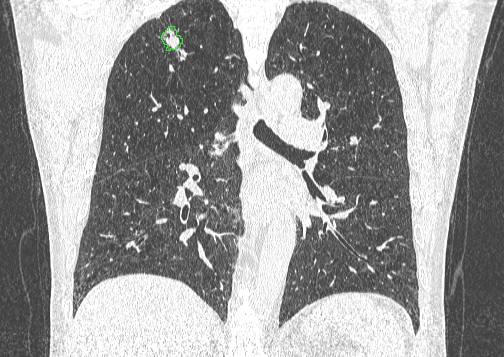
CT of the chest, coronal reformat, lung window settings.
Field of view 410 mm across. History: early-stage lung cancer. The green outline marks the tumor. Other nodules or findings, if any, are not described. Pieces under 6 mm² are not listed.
Solid nodule within the upper right lung, with aerated lung around it, about 19 by 17 mm in this plane. This is the known early-stage lung cancer.